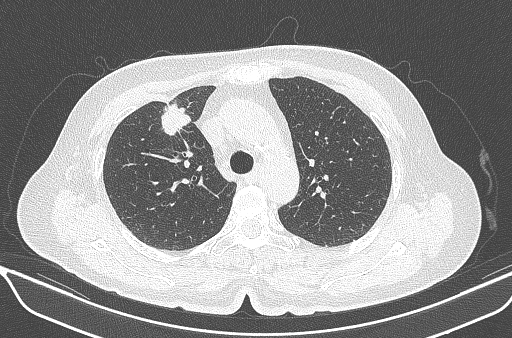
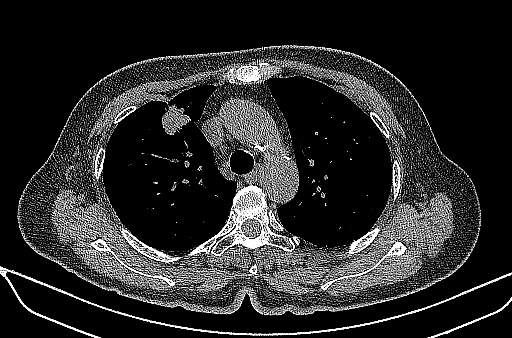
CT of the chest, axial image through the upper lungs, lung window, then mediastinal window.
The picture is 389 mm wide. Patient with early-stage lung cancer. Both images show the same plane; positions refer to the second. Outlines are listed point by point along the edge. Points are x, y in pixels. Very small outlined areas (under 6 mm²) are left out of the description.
This slice shows a solid nodule in the upper right lung, surrounded by aerated lung, toward the front, about 27 x 24 mm. It has a median attenuation of about 30 HU. Its edge follows 169,103 175,103 179,109 183,106 185,108 184,112 189,117 190,120 190,123 188,125 184,125 182,128 178,129 177,135 175,137 172,135 170,136 166,132 163,133 161,131 162,128 161,117 164,114 166,106. This is the known early-stage lung cancer.